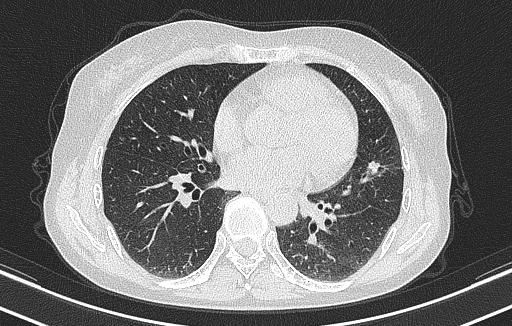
CT of the lungs, axial slice, lung window settings.
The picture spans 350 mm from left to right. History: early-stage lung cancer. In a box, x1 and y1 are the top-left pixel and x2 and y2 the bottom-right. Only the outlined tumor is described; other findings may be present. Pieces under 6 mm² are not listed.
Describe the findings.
Solid nodule in the lower left lung, surrounded by aerated lung, about 1.2 x 1.0 cm in this plane. In keeping with the known early-stage lung cancer.
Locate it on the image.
Its bounding box is x1=367 y1=161 x2=381 y2=175.